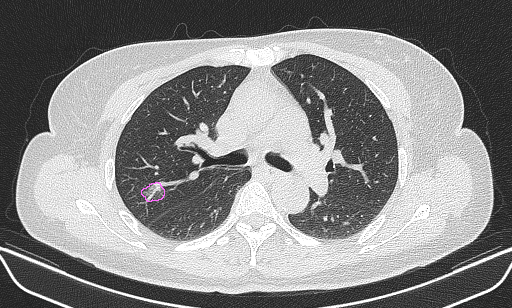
Chest CT, transverse slice at the level of the middle lung zones, lung window (level -500, width 1400 HU).
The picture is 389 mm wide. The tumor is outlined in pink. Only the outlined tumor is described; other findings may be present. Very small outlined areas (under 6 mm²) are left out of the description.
There is a nodule within the mid right lung, with aerated lung around it, toward the back, measuring about 17 x 13 mm on this slice. Primary lung cancer should be considered.